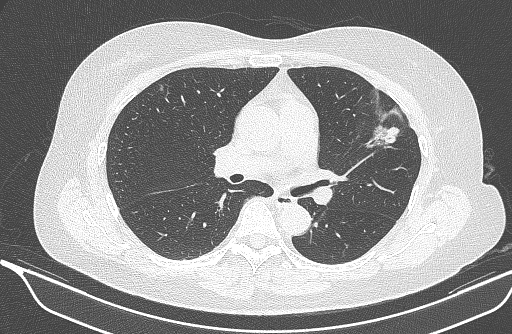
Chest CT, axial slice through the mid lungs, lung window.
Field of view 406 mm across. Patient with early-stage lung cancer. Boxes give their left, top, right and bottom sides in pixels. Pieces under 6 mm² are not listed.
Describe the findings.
A solid lesion is seen in the mid left lung, surrounded by aerated lung; it measures about 2.9 x 1.9 cm here. This is the known early-stage lung cancer.
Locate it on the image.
It lies within left=368, top=122, right=399, bottom=147.